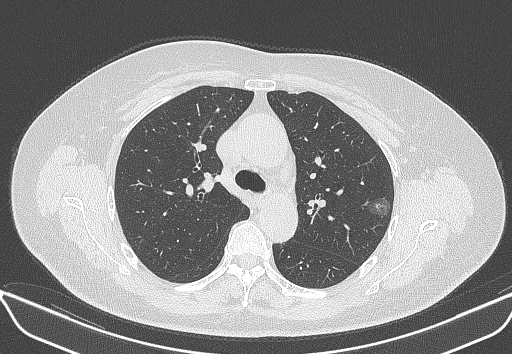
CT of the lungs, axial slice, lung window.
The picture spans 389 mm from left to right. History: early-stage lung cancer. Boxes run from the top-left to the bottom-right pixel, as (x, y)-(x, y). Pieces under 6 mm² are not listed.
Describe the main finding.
Nodule in the left lung, surrounded by aerated lung, about 1.6 x 1.4 cm in this plane. This is the known early-stage lung cancer.
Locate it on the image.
It lies within (370, 198)-(389, 215).